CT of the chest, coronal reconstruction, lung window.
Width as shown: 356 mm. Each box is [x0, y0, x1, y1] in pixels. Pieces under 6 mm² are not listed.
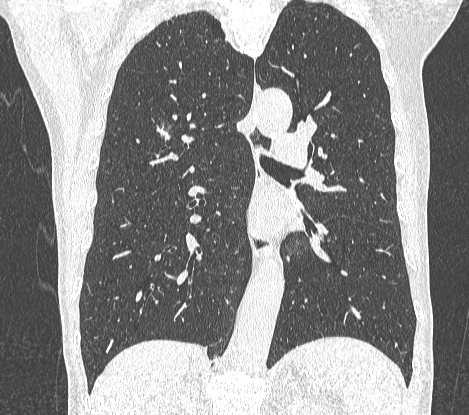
There is a nodule in the right lung, surrounded by aerated lung, measuring about 1.3 x 1.1 cm on this plane. It lies within [157, 121, 171, 132]. Concerning for primary lung cancer.